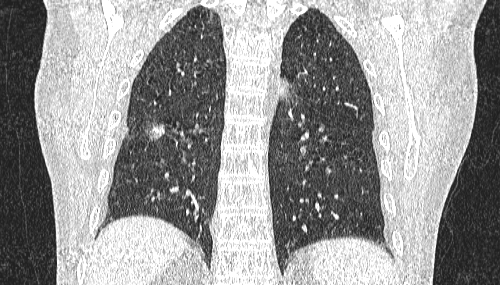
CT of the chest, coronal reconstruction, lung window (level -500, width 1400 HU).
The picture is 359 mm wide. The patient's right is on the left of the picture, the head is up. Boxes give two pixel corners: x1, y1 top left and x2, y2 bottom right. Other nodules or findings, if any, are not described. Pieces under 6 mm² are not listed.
On this image: This plane shows a solid nodule within the mid right lung, with aerated lung around it, about 1.5 x 1.1 cm. Location on the image: x1=149 y1=122 x2=165 y2=140.
Summary: Concerning for primary lung cancer.